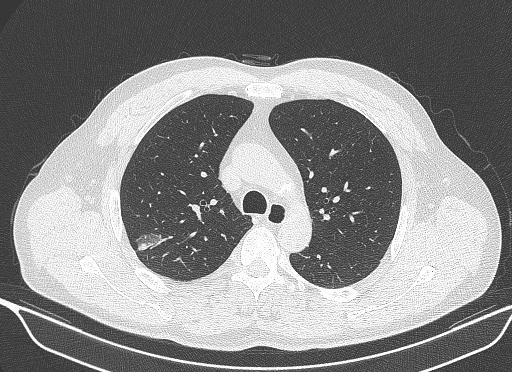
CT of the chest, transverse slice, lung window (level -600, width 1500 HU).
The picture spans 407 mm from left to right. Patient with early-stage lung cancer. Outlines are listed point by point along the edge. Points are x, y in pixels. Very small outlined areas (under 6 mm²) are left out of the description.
This slice shows a nodule within the right lung, with aerated lung around it, toward the back, about 2.3 x 1.5 cm. Outline: 150,233 157,235 160,234 162,236 161,241 158,242 156,246 154,246 150,249 147,249 145,251 142,251 136,245 136,239 141,234 144,235. In keeping with the known early-stage lung cancer.